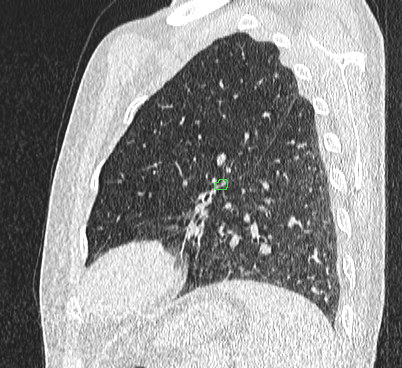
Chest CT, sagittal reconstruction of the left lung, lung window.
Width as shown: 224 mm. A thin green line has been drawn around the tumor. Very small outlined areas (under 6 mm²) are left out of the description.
Description: This plane shows a nodule within the left lung, with aerated lung around it, about 7 by 6 mm. This plane passes near the tumor's edge.